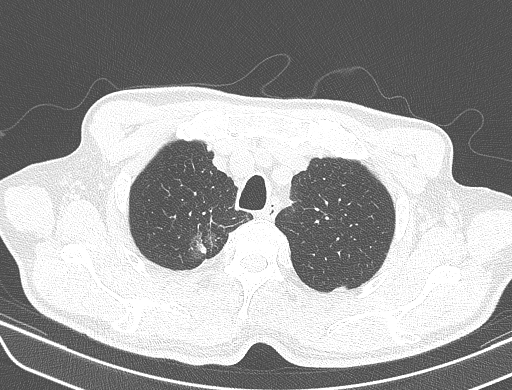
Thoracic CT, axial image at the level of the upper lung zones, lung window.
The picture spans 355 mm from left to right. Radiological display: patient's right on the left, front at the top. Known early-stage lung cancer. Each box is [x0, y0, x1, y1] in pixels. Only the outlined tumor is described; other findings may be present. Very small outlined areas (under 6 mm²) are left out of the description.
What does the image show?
There is a lesion in the upper right lung, measuring about 24 by 17 mm on this slice. In keeping with the known early-stage lung cancer.
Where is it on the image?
Its bounding box is [184, 231, 217, 260].